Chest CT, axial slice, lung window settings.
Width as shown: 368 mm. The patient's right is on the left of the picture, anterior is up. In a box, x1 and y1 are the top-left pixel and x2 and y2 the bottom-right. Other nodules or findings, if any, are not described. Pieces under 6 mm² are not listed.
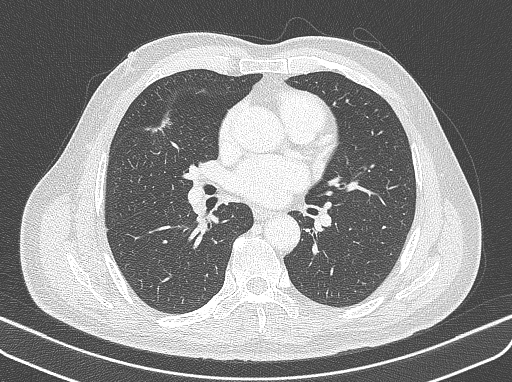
FINDINGS: Two separate areas of tumor are outlined on this slice. The tumor lies in the mid right lung, surrounded by aerated lung, anteriorly. Part 1 measures about 19 by 11 mm. Part 2 measures about 4 x 4 mm. Part 1. Position: x1=147 y1=118 x2=172 y2=133. Part 2. It lies within x1=163 y1=113 x2=166 y2=116.
Summary: Concerning for primary lung cancer.